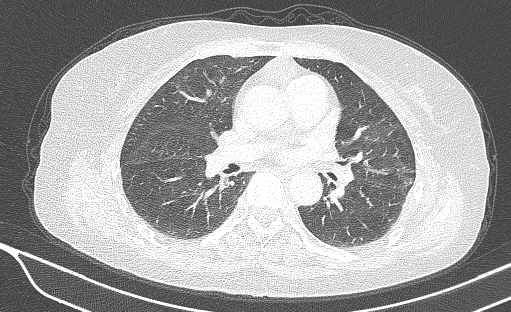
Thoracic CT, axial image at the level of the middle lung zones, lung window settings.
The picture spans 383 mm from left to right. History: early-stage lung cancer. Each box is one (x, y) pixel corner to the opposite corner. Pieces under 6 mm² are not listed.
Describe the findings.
This slice shows a lesion within the mid left lung, with aerated lung around it, about 8 x 2 mm. This slice lies near the upper end of the tumor.
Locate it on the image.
Location on the image: (401, 162) to (402, 172).